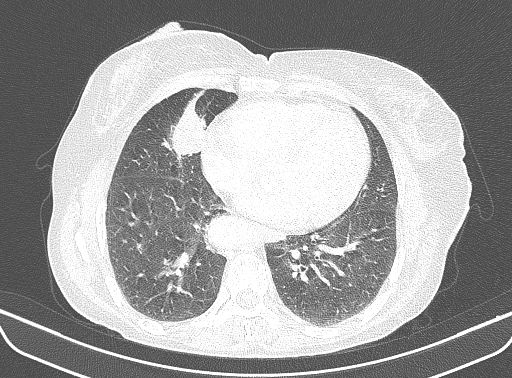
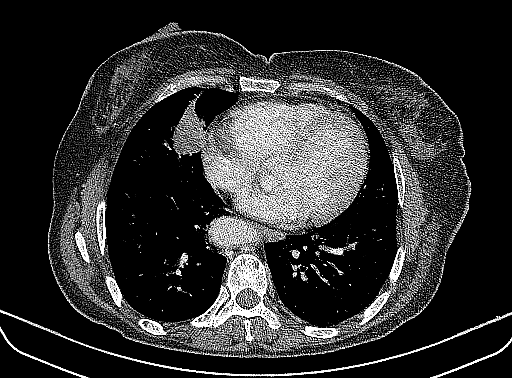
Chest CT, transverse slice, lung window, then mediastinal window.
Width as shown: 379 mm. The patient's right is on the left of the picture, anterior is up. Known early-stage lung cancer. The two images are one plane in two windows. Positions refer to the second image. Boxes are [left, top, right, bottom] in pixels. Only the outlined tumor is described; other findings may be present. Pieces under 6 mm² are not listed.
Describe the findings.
A solid mass is seen in the right lung, anteriorly; it measures about 3.6 x 2.9 cm here. In keeping with the known early-stage lung cancer.
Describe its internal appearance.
It has a median density of about 35 HU.
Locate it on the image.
Location on the image: [165, 112, 205, 154].